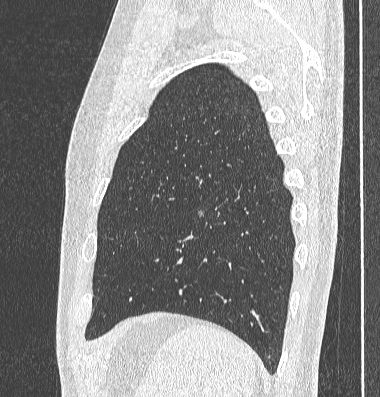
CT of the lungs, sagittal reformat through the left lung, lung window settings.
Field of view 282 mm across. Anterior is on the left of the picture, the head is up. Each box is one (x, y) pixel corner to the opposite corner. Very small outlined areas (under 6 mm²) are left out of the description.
Findings: There is a nodule within the left lung, with aerated lung around it, measuring about 7 by 4 mm on this plane. Only the margin of the tumor lies in this plane. It lies within (198, 209) to (202, 217).